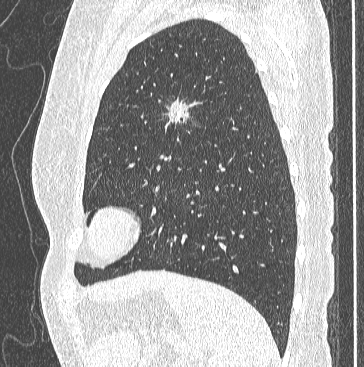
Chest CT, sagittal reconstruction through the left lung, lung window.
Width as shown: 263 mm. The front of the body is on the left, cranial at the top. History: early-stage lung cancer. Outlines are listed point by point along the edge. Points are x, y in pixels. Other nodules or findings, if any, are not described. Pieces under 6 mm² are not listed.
Findings: Nodule in the left lung, surrounded by aerated lung, about 2.3 x 1.8 cm in this plane. Outline: 174,100 186,100 191,105 191,107 188,109 189,115 184,122 179,122 177,125 168,125 167,107.
Conclusion: In keeping with the known early-stage lung cancer.